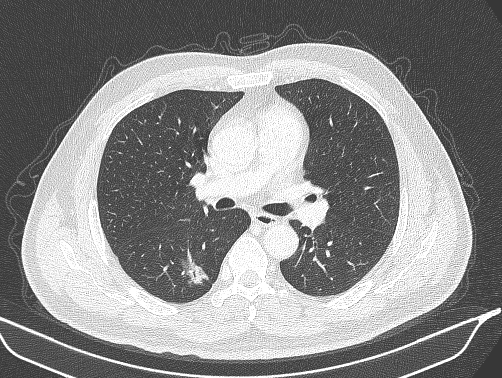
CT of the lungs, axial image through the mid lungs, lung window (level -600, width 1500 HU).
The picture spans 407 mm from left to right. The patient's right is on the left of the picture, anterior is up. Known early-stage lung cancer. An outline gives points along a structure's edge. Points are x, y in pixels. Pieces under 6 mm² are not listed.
Findings: There is a lesion within the mid right lung, toward the back, measuring about 27 x 22 mm on this slice. Its outline runs through 187,254 198,266 203,267 205,273 208,276 207,279 204,280 203,282 197,284 192,284 190,286 186,285 182,282 184,279 181,274 182,272 181,264 185,260 186,261 188,260 185,257.
Conclusion: In keeping with the known early-stage lung cancer.